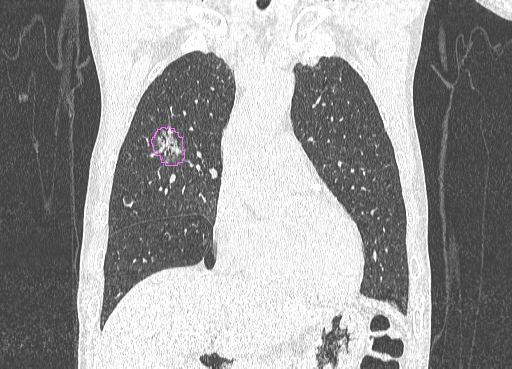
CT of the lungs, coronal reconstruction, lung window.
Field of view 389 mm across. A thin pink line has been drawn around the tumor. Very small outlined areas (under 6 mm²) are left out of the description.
- Findings: A mass is seen within the mid right lung, with aerated lung around it; it measures about 30 by 23 mm here.
- Impression: Suspicious for primary lung cancer.